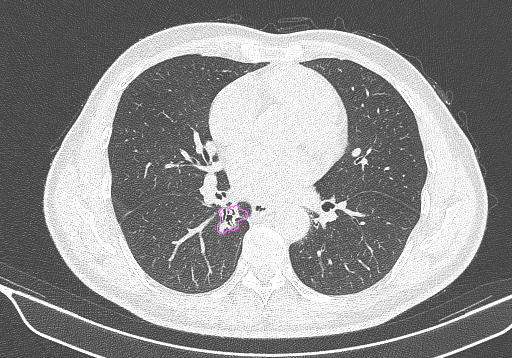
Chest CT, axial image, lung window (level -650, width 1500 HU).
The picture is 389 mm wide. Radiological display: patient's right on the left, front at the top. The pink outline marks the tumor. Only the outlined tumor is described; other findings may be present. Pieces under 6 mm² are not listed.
{"findings": "There is a nodule within the right lung, measuring about 26 x 18 mm on this slice.", "impression": "Concerning for primary lung cancer."}